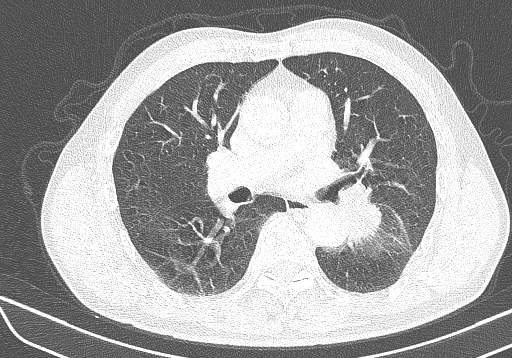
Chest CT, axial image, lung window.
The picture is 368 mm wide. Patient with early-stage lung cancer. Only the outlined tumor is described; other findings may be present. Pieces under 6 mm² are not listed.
Description: Solid mass in the mid left lung, about 40 by 30 mm in this plane.
Summary: In keeping with the known early-stage lung cancer.